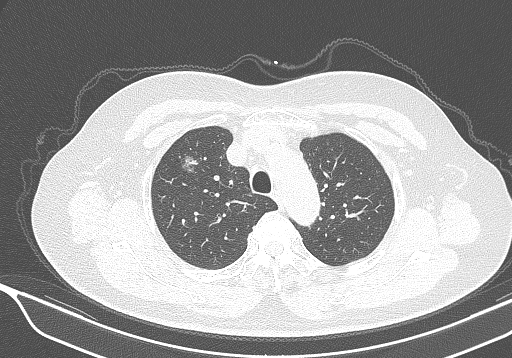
CT of the lungs, axial image, lung window settings.
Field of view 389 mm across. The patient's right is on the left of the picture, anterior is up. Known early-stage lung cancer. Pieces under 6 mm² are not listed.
On this image: This slice shows a nodule in the upper right lung, surrounded by aerated lung, anteriorly, about 1.5 x 1.0 cm.
Summary: In keeping with the known early-stage lung cancer.